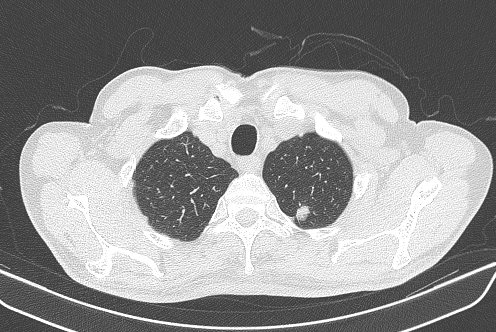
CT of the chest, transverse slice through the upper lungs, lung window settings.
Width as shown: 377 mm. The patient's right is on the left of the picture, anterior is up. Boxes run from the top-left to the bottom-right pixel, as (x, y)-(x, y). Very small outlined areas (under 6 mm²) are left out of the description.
{"findings": "A solid nodule is seen in the upper left lung, surrounded by aerated lung, toward the back; it measures about 14 x 12 mm here.", "position": "It lies within (295, 205)-(310, 221).", "impression": "Concerning for primary lung cancer."}